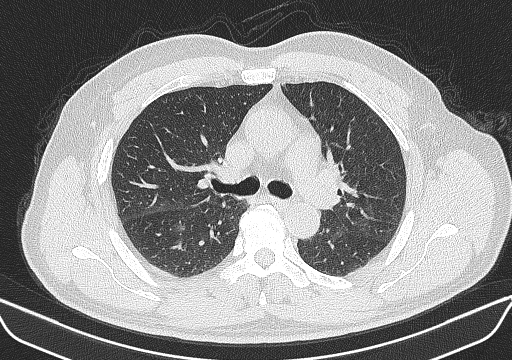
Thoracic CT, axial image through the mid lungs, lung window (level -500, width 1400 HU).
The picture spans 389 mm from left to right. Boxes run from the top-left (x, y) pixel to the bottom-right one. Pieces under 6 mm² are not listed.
On this image: Nodule in the mid right lung, surrounded by aerated lung, posteriorly, about 9 by 8 mm in this plane. Position: (175, 223) to (185, 233).
Conclusion: Primary lung cancer should be considered.